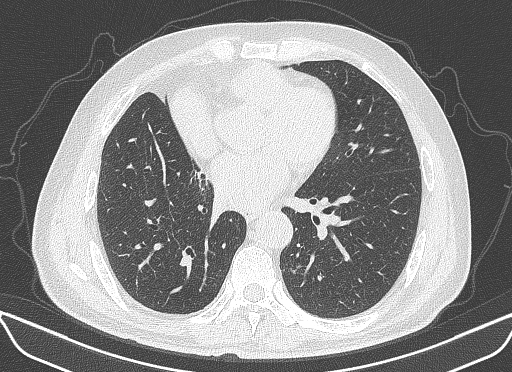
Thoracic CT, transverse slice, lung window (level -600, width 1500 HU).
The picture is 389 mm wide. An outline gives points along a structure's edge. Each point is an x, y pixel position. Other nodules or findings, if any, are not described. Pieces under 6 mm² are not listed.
On this image: Nodule in the left lung, toward the back, about 11 x 9 mm in this plane. The tumor is larger on the slices below. Its outline runs through 296,266 300,266 298,269 300,270 300,274 297,275 296,273 292,274 291,271 288,272 289,267 291,270 292,268 294,270.